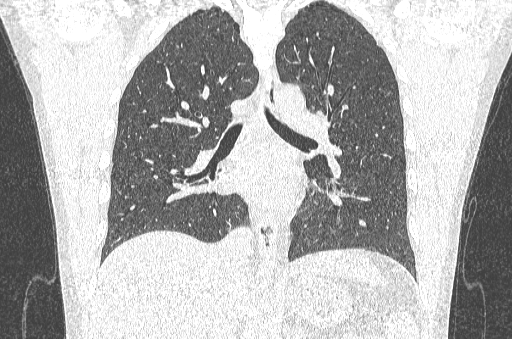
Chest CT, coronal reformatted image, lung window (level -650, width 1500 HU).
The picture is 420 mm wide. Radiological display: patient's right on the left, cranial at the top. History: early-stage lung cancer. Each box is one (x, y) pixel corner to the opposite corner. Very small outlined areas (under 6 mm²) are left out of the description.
Nodule within the right lung, with aerated lung around it, about 10 by 9 mm in this plane. This plane passes near the tumor's edge. It lies within (198, 90) to (207, 101).